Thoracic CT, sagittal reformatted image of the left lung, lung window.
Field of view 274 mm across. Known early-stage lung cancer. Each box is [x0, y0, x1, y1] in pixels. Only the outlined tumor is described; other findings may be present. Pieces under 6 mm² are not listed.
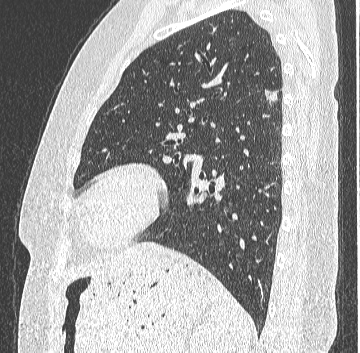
Description: Nodule in the upper left lung, surrounded by aerated lung, toward the back, about 1.5 x 1.4 cm in this plane. Its bounding box is [264, 86, 278, 102].
Summary: This is the known early-stage lung cancer.